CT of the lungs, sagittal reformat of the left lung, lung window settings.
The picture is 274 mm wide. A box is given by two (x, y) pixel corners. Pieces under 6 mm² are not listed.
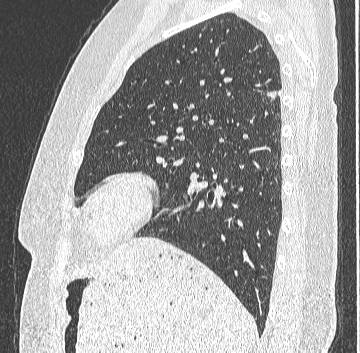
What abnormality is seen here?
Nodule within the upper left lung, posteriorly, about 12 x 9 mm in this plane. Primary lung cancer should be considered.
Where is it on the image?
Its bounding box is (265, 88)-(276, 102).